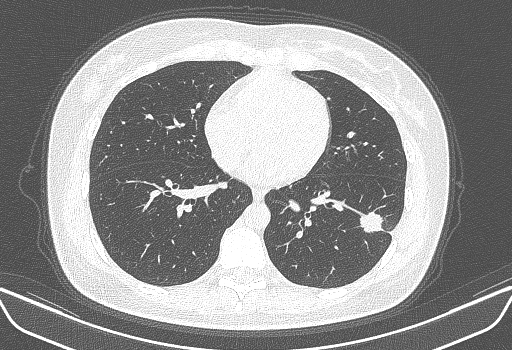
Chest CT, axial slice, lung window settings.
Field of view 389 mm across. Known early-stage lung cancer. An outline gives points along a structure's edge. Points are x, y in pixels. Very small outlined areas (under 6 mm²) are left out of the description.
{"findings": "There is a solid nodule in the left lung, surrounded by aerated lung, toward the back, measuring about 21 by 18 mm on this slice.", "position": "(372, 211) (378, 213) (382, 217) (382, 220) (384, 223) (383, 225) (384, 229) (381, 232) (379, 231) (373, 234) (370, 234) (366, 232) (359, 224) (360, 221) (359, 219) (363, 214).", "impression": "In keeping with the known early-stage lung cancer."}